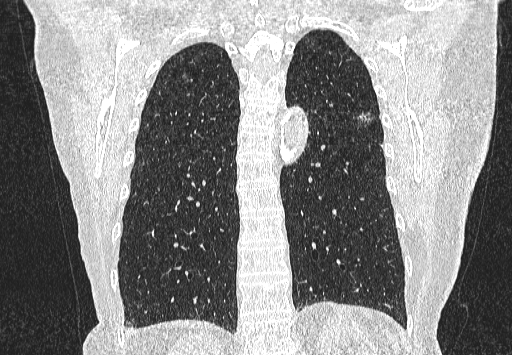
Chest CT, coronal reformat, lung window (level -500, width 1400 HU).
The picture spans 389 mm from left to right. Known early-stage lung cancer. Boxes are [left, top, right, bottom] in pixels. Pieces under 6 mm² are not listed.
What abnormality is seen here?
There is a nodule within the left lung, with aerated lung around it, measuring about 16 x 12 mm on this plane. This is the known early-stage lung cancer.
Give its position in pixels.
It lies within [357, 111, 376, 125].